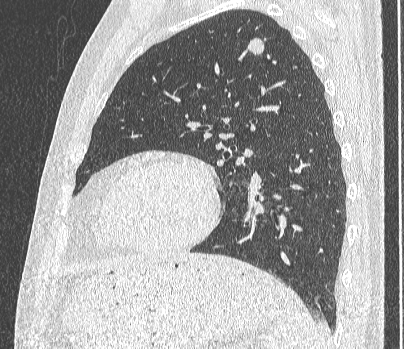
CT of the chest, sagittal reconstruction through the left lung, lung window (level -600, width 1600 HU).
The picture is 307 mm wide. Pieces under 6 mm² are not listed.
Description: A solid nodule is seen within the upper left lung, with aerated lung around it; it measures about 1.6 x 1.4 cm here.
Summary: Primary lung cancer should be considered.